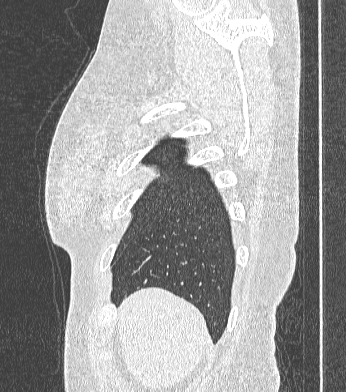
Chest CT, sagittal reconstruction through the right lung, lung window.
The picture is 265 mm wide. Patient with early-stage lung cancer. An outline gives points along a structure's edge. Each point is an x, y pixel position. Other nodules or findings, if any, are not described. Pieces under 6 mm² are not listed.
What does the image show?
Nodule in the mid right lung, surrounded by aerated lung, about 10 x 8 mm in this plane. Only the margin of the tumor lies in this plane.
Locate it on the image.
Outline: 163,171 169,178 168,182 160,181 160,176 163,173.